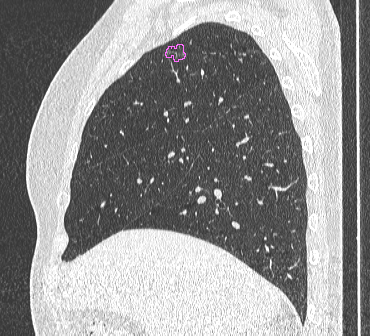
Chest CT, sagittal reformat of the right lung, lung window (level -600, width 1500 HU).
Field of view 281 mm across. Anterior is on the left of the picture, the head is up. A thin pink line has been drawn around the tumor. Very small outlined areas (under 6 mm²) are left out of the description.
Nodule in the upper right lung, surrounded by aerated lung, about 1.4 x 1.3 cm in this plane. Primary lung cancer should be considered.